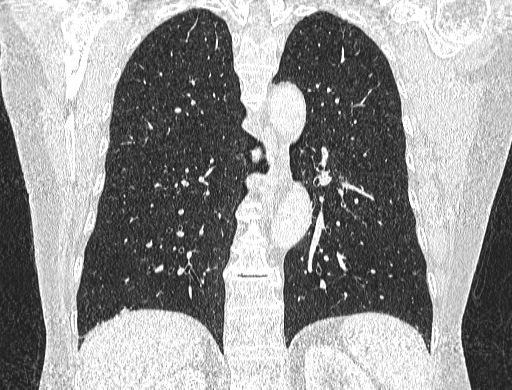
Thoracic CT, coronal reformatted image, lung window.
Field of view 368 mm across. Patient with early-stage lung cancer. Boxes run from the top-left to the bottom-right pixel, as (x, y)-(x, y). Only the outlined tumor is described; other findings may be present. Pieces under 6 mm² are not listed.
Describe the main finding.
A nodule is seen in the mid left lung, surrounded by aerated lung; it measures about 1.0 x 1.0 cm here. This plane passes near the tumor's edge.
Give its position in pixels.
Location on the image: (337, 175)-(349, 185).